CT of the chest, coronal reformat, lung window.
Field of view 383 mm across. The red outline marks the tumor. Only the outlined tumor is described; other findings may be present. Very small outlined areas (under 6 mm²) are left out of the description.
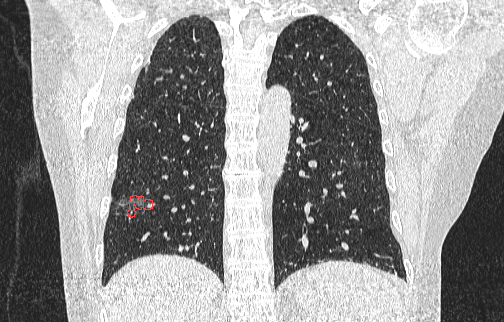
Findings: Two separate areas of tumor are outlined on this plane. The tumor lies within the lower right lung, with aerated lung around it. Part 1 measures about 18 by 12 mm. Part 2 measures about 8 by 8 mm.
Conclusion: Concerning for primary lung cancer.